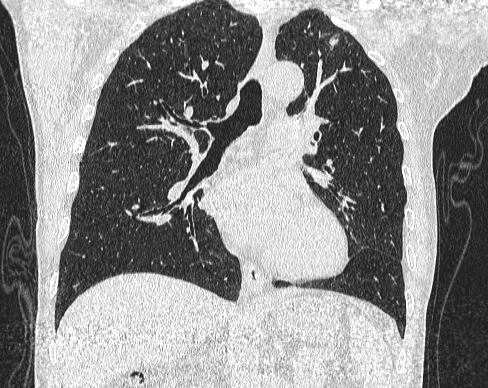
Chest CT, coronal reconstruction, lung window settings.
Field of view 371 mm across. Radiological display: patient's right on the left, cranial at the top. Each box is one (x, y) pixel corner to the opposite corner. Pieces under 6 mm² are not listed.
- Findings: Nodule in the upper left lung, surrounded by aerated lung, about 8 by 7 mm in this plane. This plane passes near the tumor's edge.
- Position: (330, 36) to (337, 45).